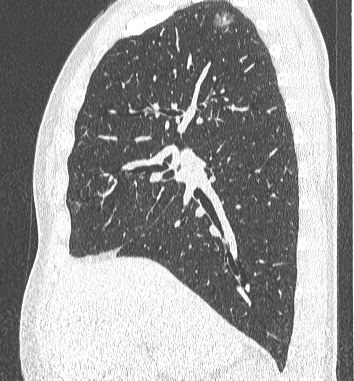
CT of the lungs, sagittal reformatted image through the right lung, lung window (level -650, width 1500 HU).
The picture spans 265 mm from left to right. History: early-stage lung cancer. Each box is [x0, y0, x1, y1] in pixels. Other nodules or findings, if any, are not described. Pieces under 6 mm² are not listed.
There is a nodule within the upper right lung, with aerated lung around it, measuring about 18 x 16 mm on this plane. Position: [214, 9, 234, 28]. In keeping with the known early-stage lung cancer.